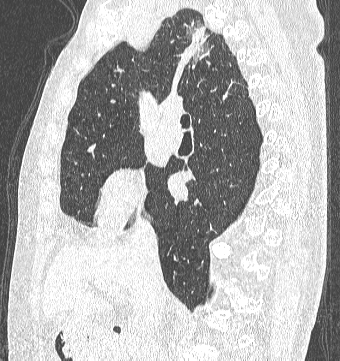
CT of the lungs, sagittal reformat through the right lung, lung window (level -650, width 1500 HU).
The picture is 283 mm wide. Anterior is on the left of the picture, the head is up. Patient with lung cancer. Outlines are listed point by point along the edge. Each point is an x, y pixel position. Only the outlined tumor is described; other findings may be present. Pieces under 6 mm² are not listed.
- Findings: Mass in the upper right lung, about 51 x 27 mm in this plane.
- Position: 197,19 200,19 200,22 204,24 204,27 210,34 205,40 209,44 209,51 202,58 196,60 190,59 184,66 181,74 175,74 180,58 185,48 191,42 185,36 184,30 189,27 192,20.
- Impression: This is the known lung cancer.